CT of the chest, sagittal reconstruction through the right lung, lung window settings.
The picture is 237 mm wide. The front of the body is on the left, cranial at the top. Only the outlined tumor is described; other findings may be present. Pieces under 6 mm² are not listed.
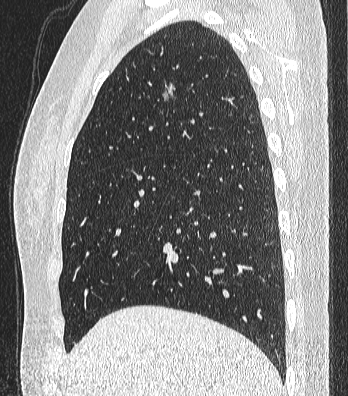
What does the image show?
A nodule is seen within the upper right lung, with aerated lung around it; it measures about 1.6 x 1.1 cm here. Primary lung cancer should be considered.